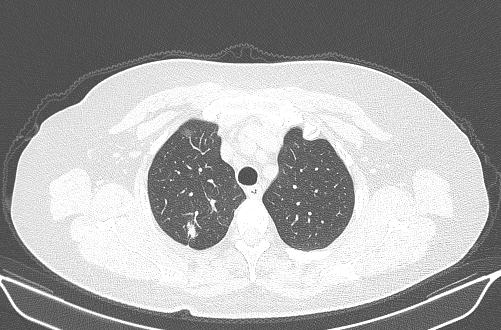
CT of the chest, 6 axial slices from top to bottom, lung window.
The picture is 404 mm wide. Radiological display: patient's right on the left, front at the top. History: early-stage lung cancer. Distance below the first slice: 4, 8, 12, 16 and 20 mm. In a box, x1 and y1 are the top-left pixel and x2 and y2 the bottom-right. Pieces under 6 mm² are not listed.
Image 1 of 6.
This slice shows a lesion in the upper right lung, surrounded by aerated lung, toward the back, about 14 x 10 mm. This slice lies near the upper end of the tumor. Its bounding box is x1=188 y1=220 x2=199 y2=235.
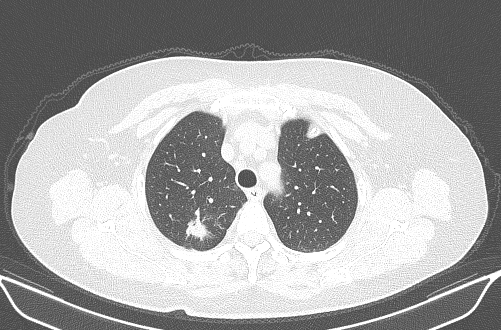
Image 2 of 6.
Lesion within the upper right lung, posteriorly, about 22 x 17 mm in this plane.
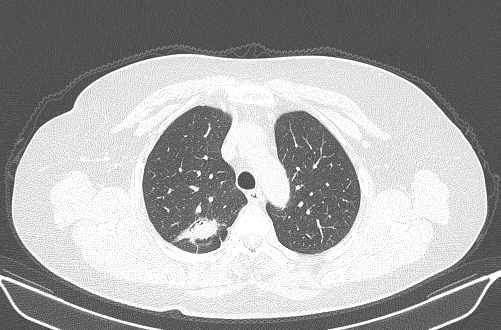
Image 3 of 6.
The solid mass measures about 33 x 21 mm here.
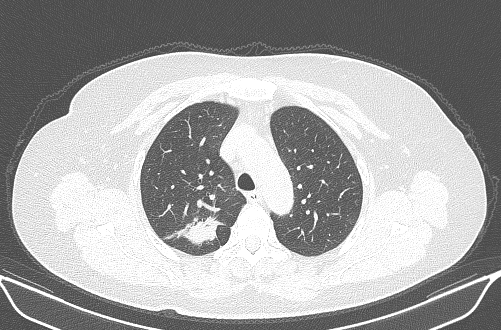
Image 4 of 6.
The solid mass measures about 33 x 22 mm here.
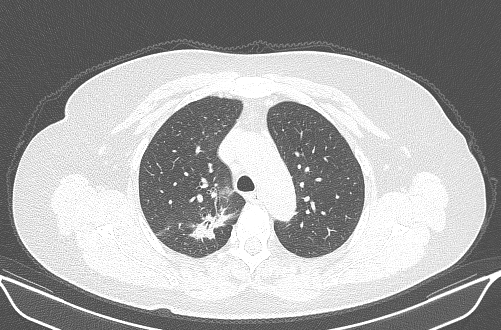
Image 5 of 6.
The solid mass measures about 31 x 19 mm here.
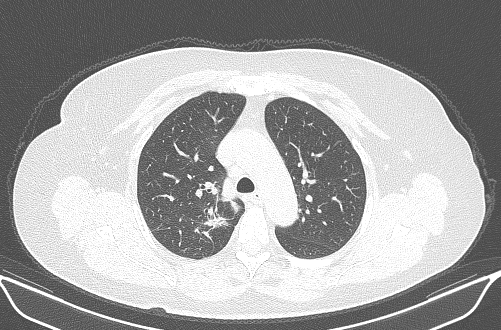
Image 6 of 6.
The outlined tumor is cut in two separate parts on this slice. The tumor lies within the right lung, posteriorly. Part 1 measures about 24 x 12 mm. Part 2 measures about 4 by 4 mm. Part 1. Its bounding box is x1=202 y1=216 x2=229 y2=234. Part 2. Location on the image: x1=195 y1=228 x2=199 y2=232.
Impression: Solid mass measuring 33 by 22 mm on its widest slice and 28 mm from top to bottom, volume about 7.3 mL. This is the known early-stage lung cancer.